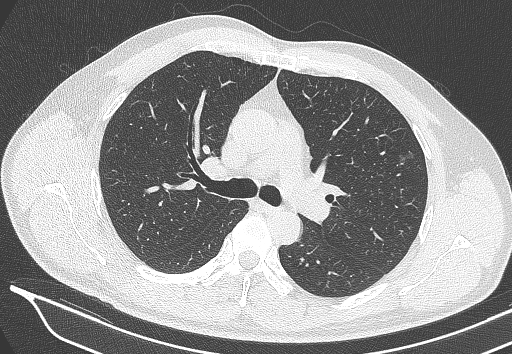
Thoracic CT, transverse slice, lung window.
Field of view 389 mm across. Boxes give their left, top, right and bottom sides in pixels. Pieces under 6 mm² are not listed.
On this image: A nodule is seen within the mid left lung, with aerated lung around it; it measures about 13 by 10 mm here. It lies within left=399, top=153, right=412, bottom=168.
Impression: Primary lung cancer should be considered.